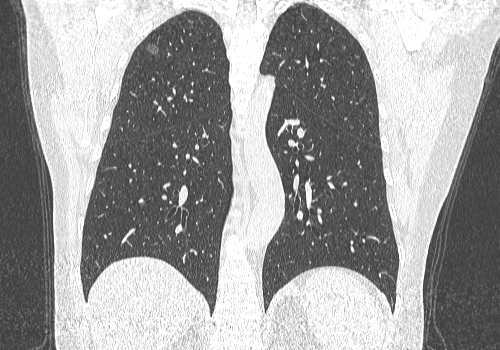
CT of the chest, coronal reformat, lung window settings.
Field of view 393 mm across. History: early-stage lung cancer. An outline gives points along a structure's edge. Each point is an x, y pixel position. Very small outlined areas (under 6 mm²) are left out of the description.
Nodule in the upper right lung, surrounded by aerated lung, about 12 by 11 mm in this plane. Its edge follows 150,42 158,43 158,47 155,55 152,52 148,52 147,50 147,47. This is the known early-stage lung cancer.